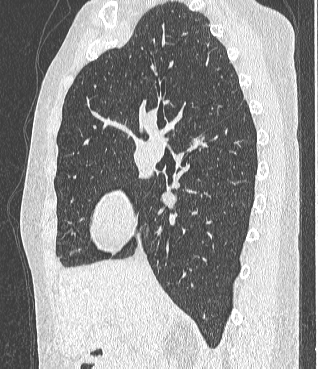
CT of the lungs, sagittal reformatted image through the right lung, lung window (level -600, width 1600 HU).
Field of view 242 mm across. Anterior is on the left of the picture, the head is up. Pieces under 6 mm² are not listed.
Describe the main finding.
This plane shows a nodule within the mid right lung, with aerated lung around it, about 18 by 10 mm. Concerning for primary lung cancer.